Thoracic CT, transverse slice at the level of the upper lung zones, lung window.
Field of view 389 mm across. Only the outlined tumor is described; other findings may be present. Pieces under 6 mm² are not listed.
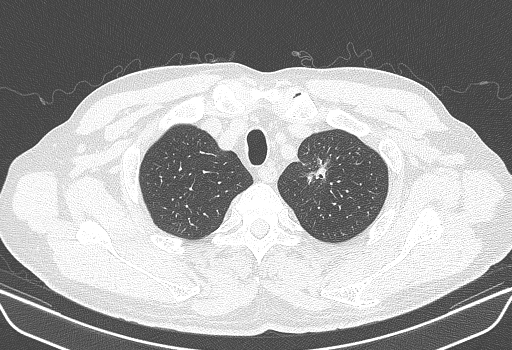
On this image: This slice shows a nodule within the upper left lung, with aerated lung around it, about 24 by 22 mm.
Summary: Suspicious for primary lung cancer.